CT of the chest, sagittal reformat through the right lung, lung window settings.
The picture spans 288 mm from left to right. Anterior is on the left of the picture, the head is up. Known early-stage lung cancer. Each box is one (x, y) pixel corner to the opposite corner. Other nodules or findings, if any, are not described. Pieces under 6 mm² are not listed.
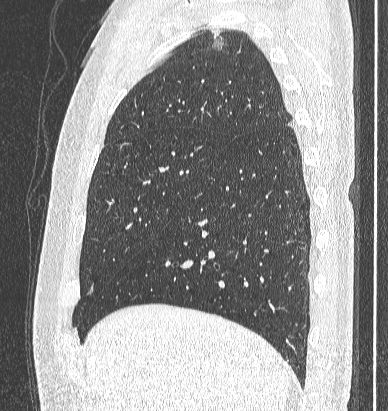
Lesion within the upper right lung, with aerated lung around it, about 12 by 8 mm in this plane. This plane passes near the tumor's edge. Location on the image: (213, 35) to (223, 50).